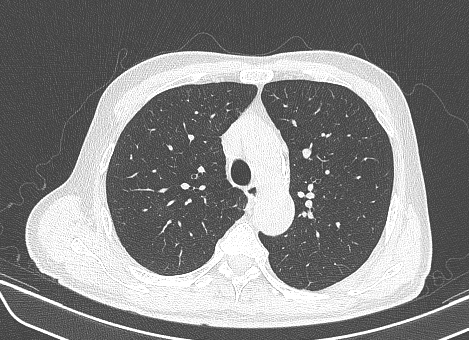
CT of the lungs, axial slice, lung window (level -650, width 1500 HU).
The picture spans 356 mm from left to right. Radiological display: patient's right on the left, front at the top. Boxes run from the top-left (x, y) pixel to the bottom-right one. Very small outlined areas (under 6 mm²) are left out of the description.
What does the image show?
Nodule in the right lung, surrounded by aerated lung, about 7 x 7 mm in this plane. This slice lies near the upper end of the tumor.
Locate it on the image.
It lies within (157, 204) to (165, 212).